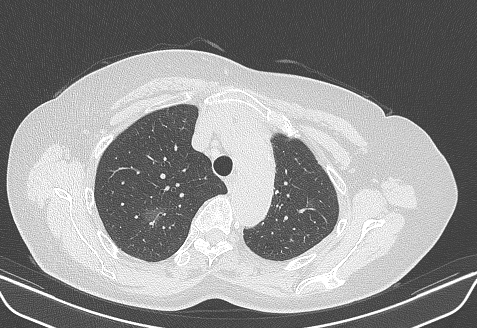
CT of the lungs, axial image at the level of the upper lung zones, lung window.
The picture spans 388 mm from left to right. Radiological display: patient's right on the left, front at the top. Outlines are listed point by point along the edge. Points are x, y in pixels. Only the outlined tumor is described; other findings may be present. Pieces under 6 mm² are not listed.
- Findings: A lesion is seen in the upper right lung, surrounded by aerated lung, toward the back; it measures about 15 by 15 mm here. The tumor is larger on the slices above.
- Position: Its outline runs through (155, 207) (157, 207) (159, 209) (159, 212) (163, 215) (163, 217) (159, 220) (159, 222) (157, 224) (155, 224) (152, 219) (148, 219) (146, 217) (146, 215) (148, 213) (153, 212) (153, 209).